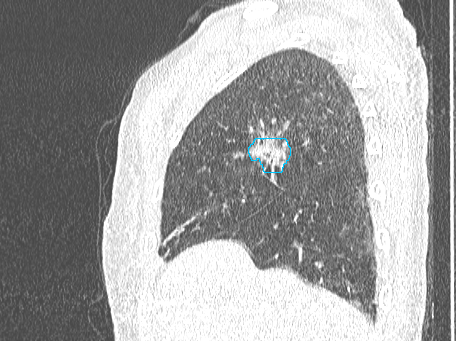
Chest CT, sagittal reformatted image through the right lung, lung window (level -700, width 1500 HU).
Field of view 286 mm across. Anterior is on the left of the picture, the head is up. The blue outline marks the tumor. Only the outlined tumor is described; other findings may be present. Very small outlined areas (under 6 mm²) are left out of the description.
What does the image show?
Solid nodule in the mid right lung, surrounded by aerated lung, about 26 by 22 mm in this plane. Primary lung cancer should be considered.